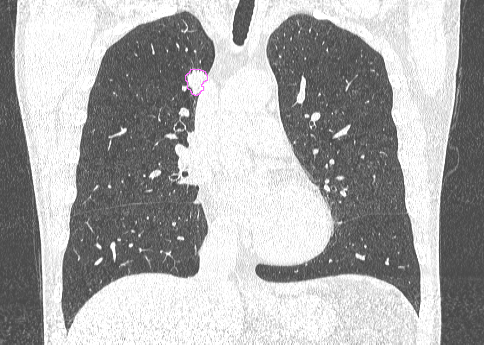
CT of the chest, coronal reconstruction, lung window settings.
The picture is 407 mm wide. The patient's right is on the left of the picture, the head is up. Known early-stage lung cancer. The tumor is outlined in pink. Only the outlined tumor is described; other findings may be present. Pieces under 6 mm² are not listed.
Findings: There is a solid nodule in the upper right lung, measuring about 2.2 x 1.8 cm on this plane.
IMPRESSION: This is the known early-stage lung cancer.